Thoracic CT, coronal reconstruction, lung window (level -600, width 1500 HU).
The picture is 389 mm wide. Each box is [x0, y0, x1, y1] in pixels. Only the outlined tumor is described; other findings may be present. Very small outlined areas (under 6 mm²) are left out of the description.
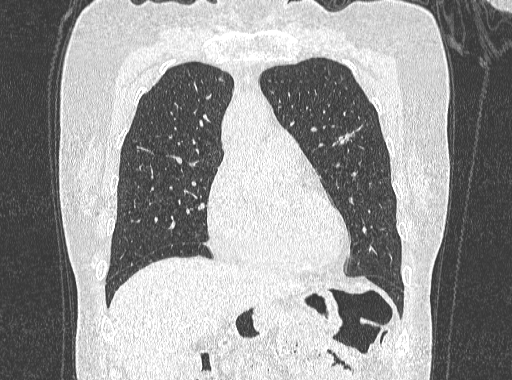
Findings: There is a nodule in the mid left lung, surrounded by aerated lung, measuring about 2.1 x 1.2 cm on this plane. Location on the image: [333, 129, 354, 146].
Impression: Concerning for primary lung cancer.